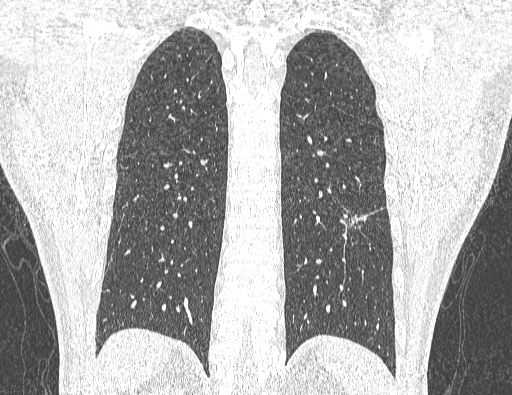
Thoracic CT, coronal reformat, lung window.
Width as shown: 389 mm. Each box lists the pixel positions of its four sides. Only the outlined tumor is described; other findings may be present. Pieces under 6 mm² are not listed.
Description: This plane shows a nodule within the left lung, with aerated lung around it, about 6 x 4 mm. This plane passes near the tumor's edge. Position: left=350, top=218, right=354, bottom=224.